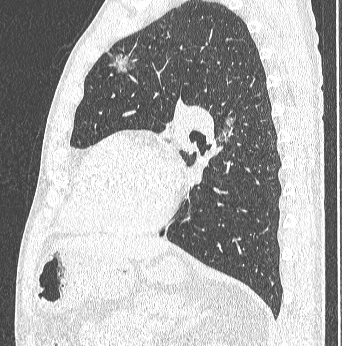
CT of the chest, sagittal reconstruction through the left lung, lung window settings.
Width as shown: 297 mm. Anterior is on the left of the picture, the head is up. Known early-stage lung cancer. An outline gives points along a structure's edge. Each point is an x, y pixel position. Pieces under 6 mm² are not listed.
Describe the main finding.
There is a nodule within the upper left lung, with aerated lung around it, anteriorly, measuring about 21 by 21 mm on this plane. This is the known early-stage lung cancer.
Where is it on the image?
Outline: (119, 52) (121, 53) (127, 52) (132, 55) (132, 57) (135, 61) (135, 64) (133, 67) (133, 70) (131, 72) (129, 72) (128, 70) (127, 73) (123, 73) (121, 70) (118, 69) (116, 70) (113, 68) (113, 62) (116, 60) (116, 54).